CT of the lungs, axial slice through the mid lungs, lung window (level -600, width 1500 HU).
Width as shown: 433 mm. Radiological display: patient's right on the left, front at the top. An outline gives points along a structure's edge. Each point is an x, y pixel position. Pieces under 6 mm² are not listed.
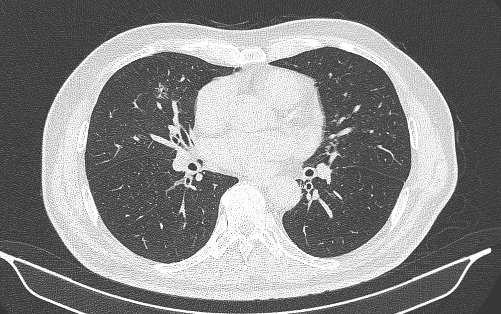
Description: This slice shows a pure ground-glass nodule in the mid right lung, surrounded by aerated lung, toward the front, about 14 x 14 mm. Its outline runs through 159,84 167,87 168,89 167,97 162,99 156,97 155,95 156,87.
Conclusion: Primary lung cancer should be considered.